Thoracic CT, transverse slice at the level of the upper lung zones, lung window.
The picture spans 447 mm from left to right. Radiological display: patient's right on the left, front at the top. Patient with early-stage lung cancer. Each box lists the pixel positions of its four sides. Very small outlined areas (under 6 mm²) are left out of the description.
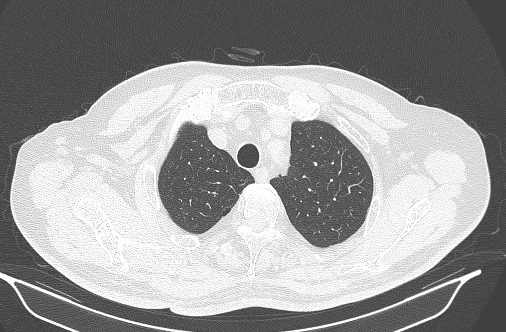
Nodule in the upper right lung, surrounded by aerated lung, posteriorly, about 9 x 8 mm in this plane. It lies within left=183, top=206, right=191, bottom=215. In keeping with the known early-stage lung cancer.